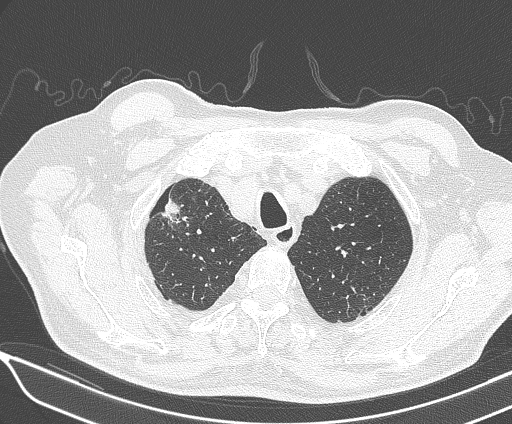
Chest CT, series of 5 axial images, cranial to caudal, lung window (level -650, width 1500 HU).
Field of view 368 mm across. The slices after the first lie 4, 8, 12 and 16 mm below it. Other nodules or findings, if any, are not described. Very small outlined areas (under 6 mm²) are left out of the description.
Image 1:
Nodule within the upper right lung, with aerated lung around it, toward the front, about 1.8 x 1.6 cm in this plane.
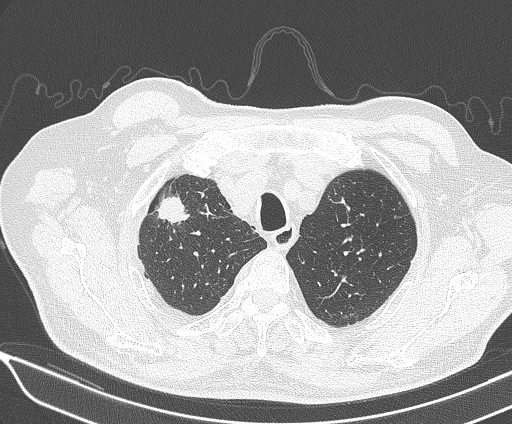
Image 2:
At this level it is about 23 x 20 mm.
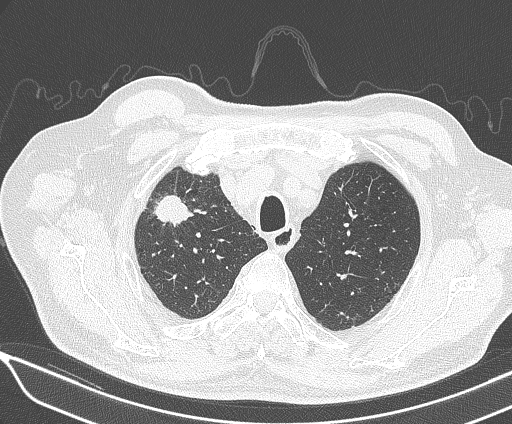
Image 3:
At this level it is about 2.8 x 2.2 cm.
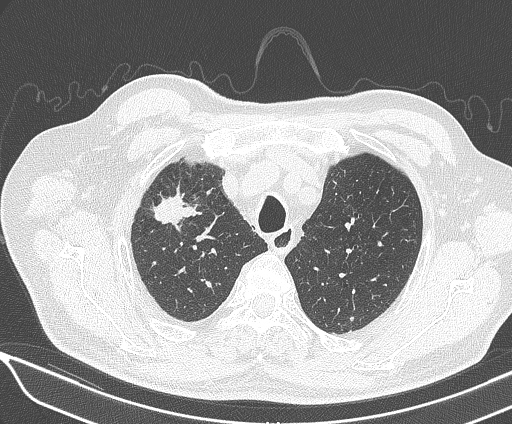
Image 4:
At this level it is about 30 by 22 mm.
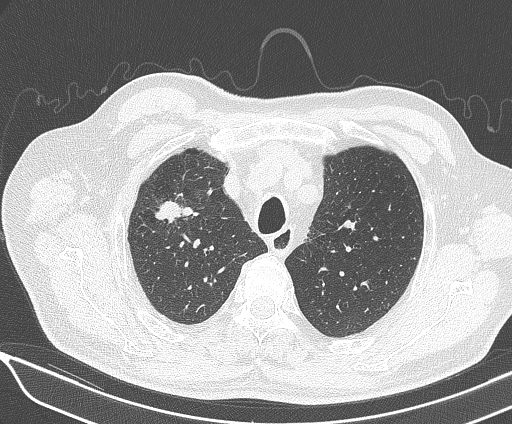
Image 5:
The solid nodule measures about 21 x 16 mm here.
Summary: Solid nodule measuring 3.0 x 2.2 cm on its widest slice and 23 mm from top to bottom, volume about 6.1 mL. Primary lung cancer should be considered.